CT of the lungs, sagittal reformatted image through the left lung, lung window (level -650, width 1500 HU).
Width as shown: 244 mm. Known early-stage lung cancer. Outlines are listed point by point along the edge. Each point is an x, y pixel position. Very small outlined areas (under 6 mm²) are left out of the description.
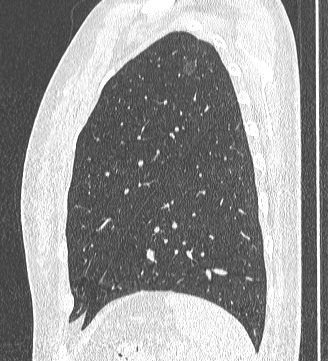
{"findings": "A nodule is seen in the upper left lung, surrounded by aerated lung; it measures about 1.4 x 1.3 cm here. This plane passes near the tumor's edge.", "position": "Its outline runs through (186, 56) (187, 58) (190, 58) (191, 56) (192, 58) (195, 59) (195, 68) (193, 72) (190, 74) (184, 73) (184, 71) (180, 68) (180, 65) (185, 61)."}